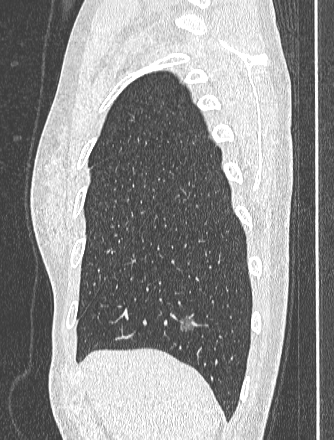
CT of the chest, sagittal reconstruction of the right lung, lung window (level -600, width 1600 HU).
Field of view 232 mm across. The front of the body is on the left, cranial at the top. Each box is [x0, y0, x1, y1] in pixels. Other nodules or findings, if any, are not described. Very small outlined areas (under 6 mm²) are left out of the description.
On this image: There is a ground-glass nodule within the lower right lung, with aerated lung around it, measuring about 1.4 x 1.3 cm on this plane. Position: [179, 316, 194, 334].
Summary: Primary lung cancer should be considered.